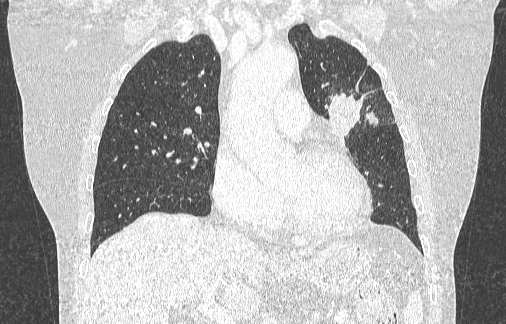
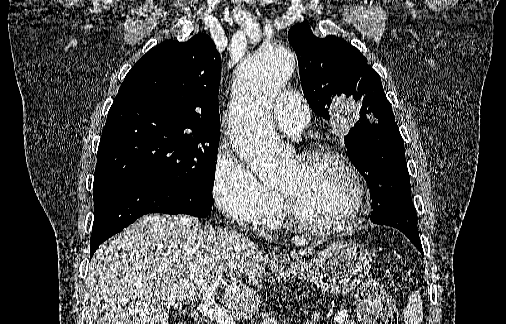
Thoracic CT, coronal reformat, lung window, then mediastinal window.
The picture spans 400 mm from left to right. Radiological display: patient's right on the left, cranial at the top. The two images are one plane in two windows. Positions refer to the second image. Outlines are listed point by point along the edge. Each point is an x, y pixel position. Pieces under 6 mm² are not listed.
A solid mass is seen within the mid left lung; it measures about 32 by 26 mm here. It has a median attenuation of about 55 HU. Its outline runs through 339,94 343,95 349,94 350,98 352,100 356,100 359,104 358,109 359,120 358,123 353,126 353,128 350,132 337,132 334,128 332,128 331,119 329,117 329,110 332,102 339,98. Suspicious for primary lung cancer.